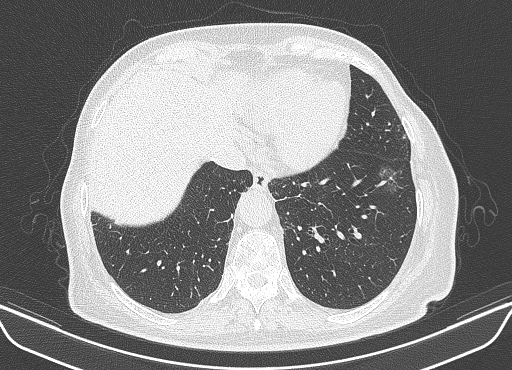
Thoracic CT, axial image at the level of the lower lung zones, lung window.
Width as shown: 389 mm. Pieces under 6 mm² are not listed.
FINDINGS: Nodule in the lower left lung, surrounded by aerated lung, about 2.3 x 1.7 cm in this plane.
Impression: Suspicious for primary lung cancer.